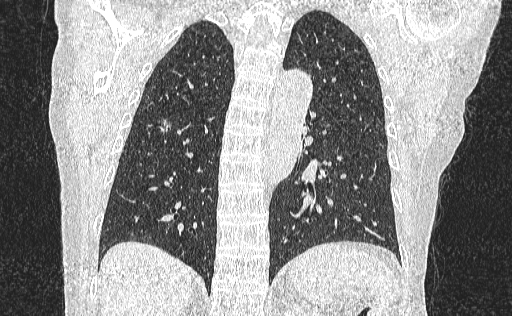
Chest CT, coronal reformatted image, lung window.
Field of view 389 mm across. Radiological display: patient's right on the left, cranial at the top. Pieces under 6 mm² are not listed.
{"findings": "Nodule in the mid right lung, surrounded by aerated lung, about 18 x 16 mm in this plane.", "impression": "Suspicious for primary lung cancer."}